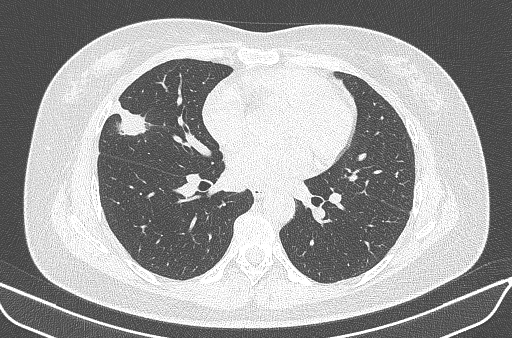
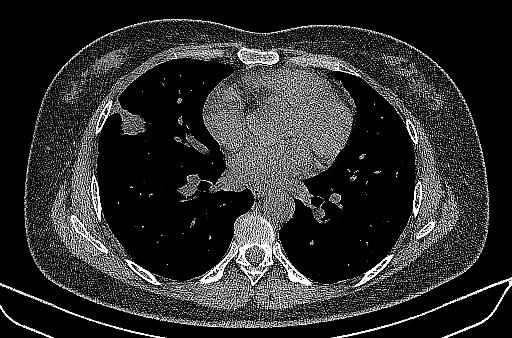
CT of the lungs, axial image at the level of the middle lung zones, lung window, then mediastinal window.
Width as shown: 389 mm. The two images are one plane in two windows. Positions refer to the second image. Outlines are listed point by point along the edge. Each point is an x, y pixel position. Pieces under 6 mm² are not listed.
On this image: This slice shows a solid nodule in the mid right lung, surrounded by aerated lung, anteriorly, about 24 x 21 mm. Its outline runs through 125,109 129,110 134,114 138,114 145,119 146,127 141,134 125,135 120,131 119,126 122,122 120,119 120,114.
Conclusion: Primary lung cancer should be considered.